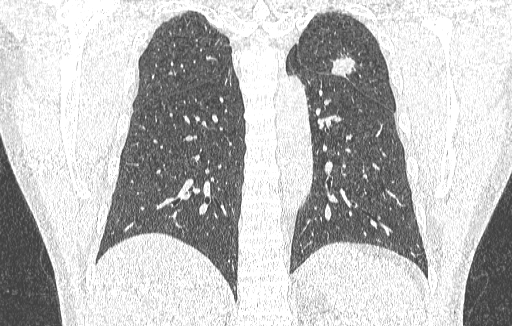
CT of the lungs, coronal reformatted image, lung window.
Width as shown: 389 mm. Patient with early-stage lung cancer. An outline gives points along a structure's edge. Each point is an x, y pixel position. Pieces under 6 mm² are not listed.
Solid lesion within the upper left lung, with aerated lung around it, about 21 x 17 mm in this plane. Its edge follows 342,55 347,55 351,59 354,59 354,65 349,75 345,75 343,78 340,75 333,75 332,73 332,63 336,62 337,58 341,57. In keeping with the known early-stage lung cancer.